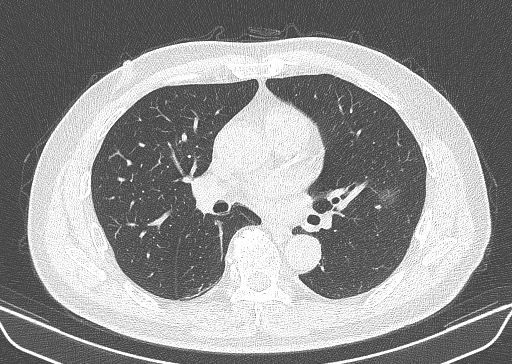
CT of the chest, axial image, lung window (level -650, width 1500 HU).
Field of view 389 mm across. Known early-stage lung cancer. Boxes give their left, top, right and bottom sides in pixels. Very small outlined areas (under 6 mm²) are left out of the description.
{"findings": "Ground-glass nodule within the mid left lung, with aerated lung around it, about 16 x 15 mm in this plane.", "position": "Its bounding box is left=378, top=189, right=395, bottom=207.", "impression": "In keeping with the known early-stage lung cancer."}